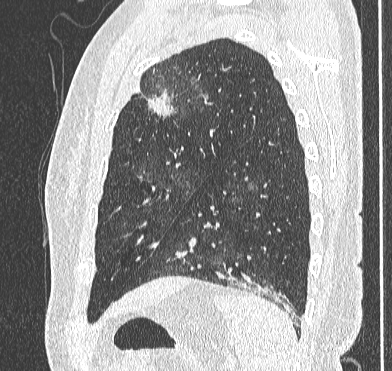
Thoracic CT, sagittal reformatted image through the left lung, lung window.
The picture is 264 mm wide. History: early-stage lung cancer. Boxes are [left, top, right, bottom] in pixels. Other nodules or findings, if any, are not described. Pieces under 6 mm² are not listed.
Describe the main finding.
A lesion is seen within the left lung, with aerated lung around it; it measures about 2.2 x 1.7 cm here. In keeping with the known early-stage lung cancer.
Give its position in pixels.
Its bounding box is [146, 93, 175, 118].